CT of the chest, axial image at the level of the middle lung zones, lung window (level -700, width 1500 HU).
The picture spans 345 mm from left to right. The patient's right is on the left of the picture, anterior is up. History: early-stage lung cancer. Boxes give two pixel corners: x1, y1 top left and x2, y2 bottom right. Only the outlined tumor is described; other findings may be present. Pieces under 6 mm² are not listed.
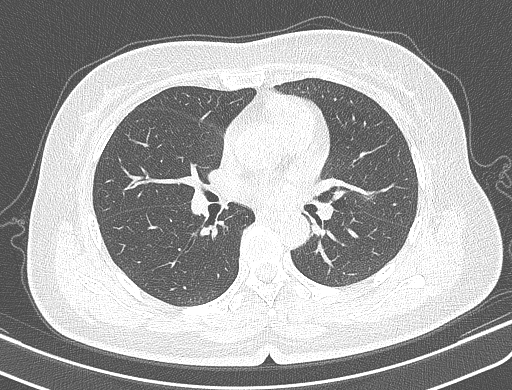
- Findings: This slice shows a nodule in the mid left lung, surrounded by aerated lung, about 11 by 10 mm.
- Position: x1=362 y1=191 x2=376 y2=204.
- Impression: In keeping with the known early-stage lung cancer.